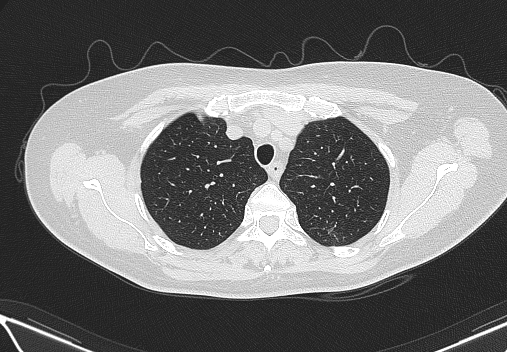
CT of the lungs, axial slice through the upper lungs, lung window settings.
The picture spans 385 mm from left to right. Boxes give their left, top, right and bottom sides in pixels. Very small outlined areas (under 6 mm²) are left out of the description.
This slice shows a nodule in the upper left lung, surrounded by aerated lung, toward the back, about 1.5 x 1.0 cm. Location on the image: left=322, top=223, right=338, bottom=239. Suspicious for primary lung cancer.